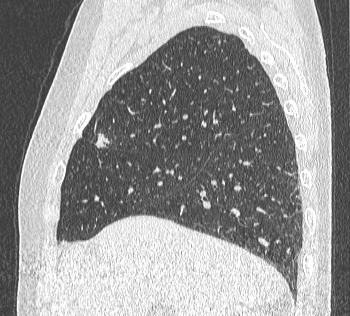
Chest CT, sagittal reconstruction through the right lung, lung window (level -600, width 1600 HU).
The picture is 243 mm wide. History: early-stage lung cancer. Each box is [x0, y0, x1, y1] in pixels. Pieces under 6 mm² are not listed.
Description: Lesion in the mid right lung, surrounded by aerated lung, anteriorly, about 1.2 x 1.1 cm in this plane. This plane passes near the tumor's edge. Location on the image: [95, 135, 109, 149].